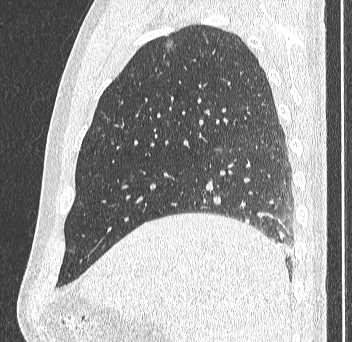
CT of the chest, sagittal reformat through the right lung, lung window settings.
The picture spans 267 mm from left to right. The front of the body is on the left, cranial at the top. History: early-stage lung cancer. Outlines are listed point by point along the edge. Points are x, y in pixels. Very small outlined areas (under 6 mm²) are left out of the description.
Description: This plane shows a nodule within the upper right lung, with aerated lung around it, about 9 by 7 mm. This plane passes near the tumor's edge. Its outline runs through 170,41 173,43 172,48 164,48 163,43.